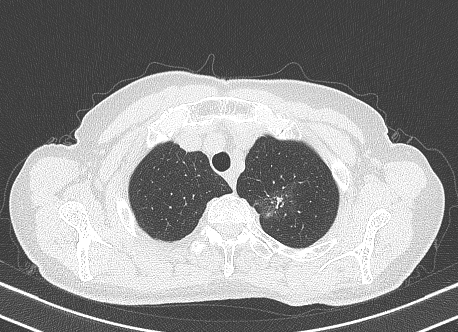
CT of the lungs, transverse slice through the upper lungs, lung window.
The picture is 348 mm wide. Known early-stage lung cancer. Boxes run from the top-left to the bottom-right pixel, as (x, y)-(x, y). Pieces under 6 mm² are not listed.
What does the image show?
There is a mass in the upper left lung, measuring about 35 by 29 mm on this slice. This is the known early-stage lung cancer.
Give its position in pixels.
Location on the image: (254, 185)-(294, 226).